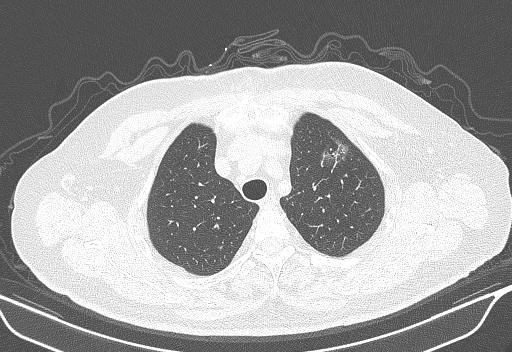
Thoracic CT, axial image, lung window (level -700, width 1500 HU).
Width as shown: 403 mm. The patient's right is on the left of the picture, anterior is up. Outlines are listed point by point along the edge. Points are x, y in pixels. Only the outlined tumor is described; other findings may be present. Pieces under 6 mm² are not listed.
Findings: This slice shows a nodule in the upper left lung, surrounded by aerated lung, anteriorly, about 23 x 17 mm. Outline: 336,142 341,142 344,146 347,147 348,150 345,153 348,156 344,155 342,157 342,161 340,162 338,161 334,164 331,162 327,163 322,159 321,155 326,147.
Conclusion: Primary lung cancer should be considered.